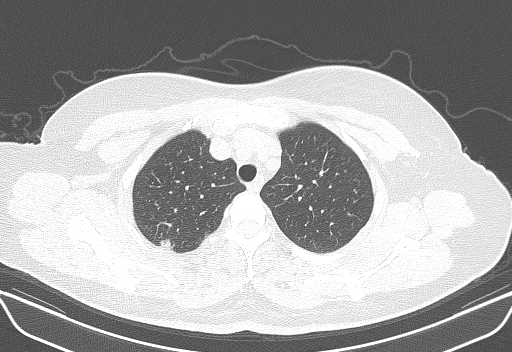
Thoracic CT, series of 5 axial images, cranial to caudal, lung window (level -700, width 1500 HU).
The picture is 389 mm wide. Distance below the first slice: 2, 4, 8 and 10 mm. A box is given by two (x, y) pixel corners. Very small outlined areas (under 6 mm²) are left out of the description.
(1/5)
The outlined tumor is cut in two separate parts on this slice. The tumor lies in the upper right lung, toward the back. Part 1 measures about 12 x 8 mm. Part 2 measures about 7 x 5 mm. Part 1. Position: (160, 239)-(173, 248). Part 2. It lies within (167, 234)-(175, 239).
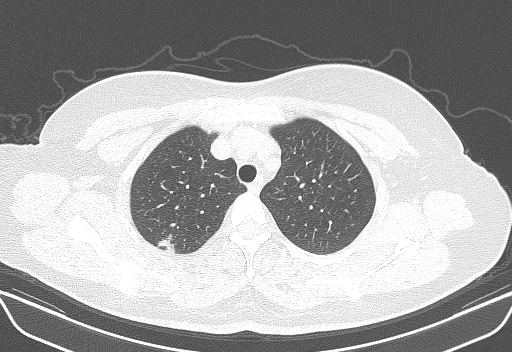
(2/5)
There is a nodule within the upper right lung, posteriorly, measuring about 15 by 14 mm on this slice. Position: (159, 233)-(177, 251).
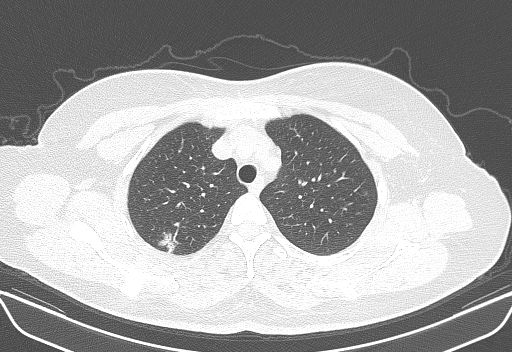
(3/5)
Nodule within the upper right lung, posteriorly, about 18 x 16 mm in this plane. Its bounding box is (158, 230)-(178, 252).
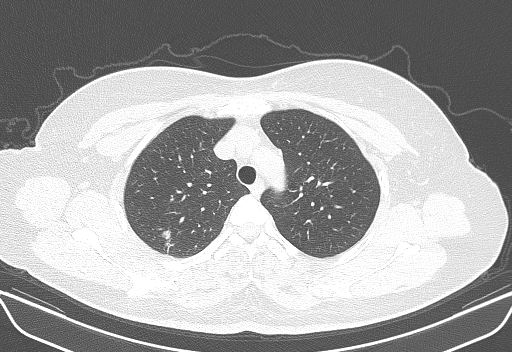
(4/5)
Nodule in the upper right lung, surrounded by aerated lung, toward the back, about 1.8 x 1.1 cm in this plane. Its bounding box is (161, 228)-(175, 249).
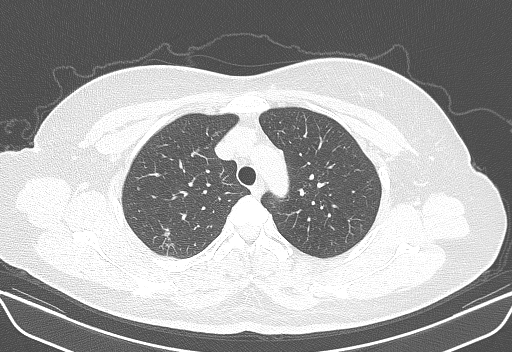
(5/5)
It measures about 1.7 x 1.1 cm on this slice. Its bounding box is (162, 226)-(175, 247).
IMPRESSION: Nodule measuring 18 by 16 mm on its widest slice and 15 mm from top to bottom, volume about 1.8 mL. Primary lung cancer should be considered.